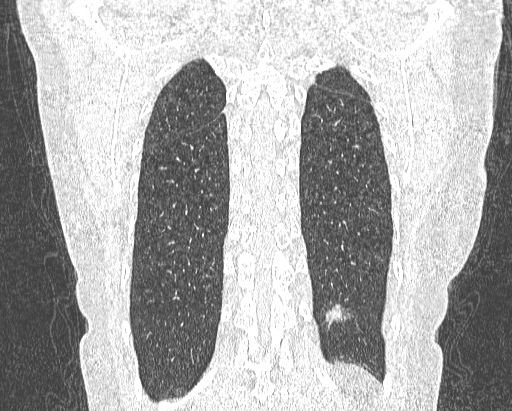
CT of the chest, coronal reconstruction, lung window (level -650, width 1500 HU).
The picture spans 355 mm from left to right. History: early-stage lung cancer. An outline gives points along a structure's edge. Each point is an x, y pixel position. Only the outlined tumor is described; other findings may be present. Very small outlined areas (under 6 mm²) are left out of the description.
FINDINGS: This plane shows a nodule within the lower left lung, with aerated lung around it, about 19 by 18 mm. Outline: 335,301 340,301 344,309 348,310 351,314 351,318 348,320 347,324 335,324 334,322 328,324 326,319 326,312 327,310 332,309.
Impression: This is the known early-stage lung cancer.